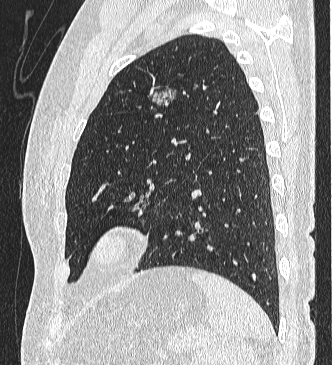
Chest CT, sagittal reformat through the left lung, lung window.
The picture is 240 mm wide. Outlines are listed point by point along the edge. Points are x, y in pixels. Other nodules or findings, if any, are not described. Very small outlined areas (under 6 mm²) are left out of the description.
- Findings: Nodule within the left lung, with aerated lung around it, about 20 by 16 mm in this plane.
- Position: Its edge follows 166,86 175,87 176,89 175,96 172,98 170,106 167,106 166,104 159,106 158,104 155,104 153,101 155,91 160,87 163,90.
- Impression: Concerning for primary lung cancer.